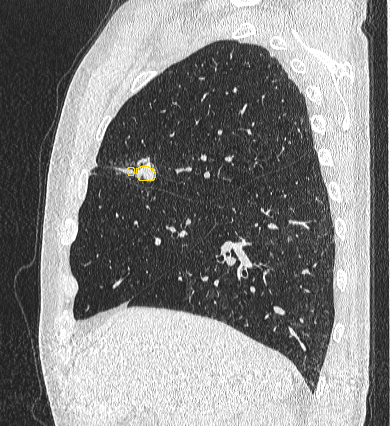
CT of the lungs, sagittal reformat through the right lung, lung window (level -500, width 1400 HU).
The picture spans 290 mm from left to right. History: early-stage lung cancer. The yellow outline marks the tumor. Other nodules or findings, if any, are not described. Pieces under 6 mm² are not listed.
On this image: Two separate areas of tumor are outlined on this plane. The tumor lies within the mid right lung, anteriorly. Part 1 measures about 1.4 x 1.1 cm. Part 2 measures about 6 by 5 mm. Only the margin of the tumor lies in this plane.